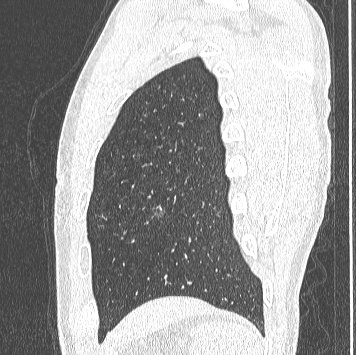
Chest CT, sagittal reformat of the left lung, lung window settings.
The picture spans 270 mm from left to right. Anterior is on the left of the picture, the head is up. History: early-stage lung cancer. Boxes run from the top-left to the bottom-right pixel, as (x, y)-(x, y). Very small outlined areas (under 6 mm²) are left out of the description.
On this image: This plane shows a nodule in the left lung, surrounded by aerated lung, about 13 x 11 mm. Position: (151, 204)-(165, 217).
Impression: This is the known early-stage lung cancer.